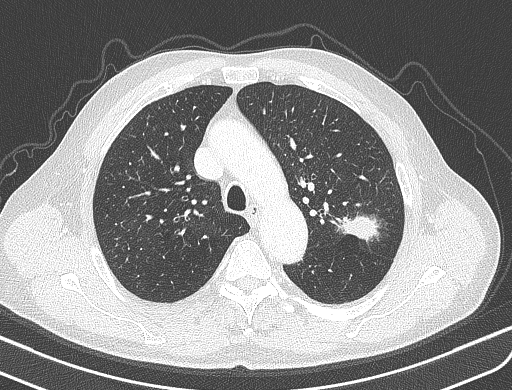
Thoracic CT, axial slice, lung window (level -600, width 1500 HU).
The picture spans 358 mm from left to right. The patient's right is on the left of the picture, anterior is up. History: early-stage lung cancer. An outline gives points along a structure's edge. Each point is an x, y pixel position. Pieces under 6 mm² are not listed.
A solid mass is seen within the upper left lung, with aerated lung around it; it measures about 3.7 x 2.2 cm here. Its outline runs through (365, 212) (373, 216) (379, 215) (382, 218) (382, 226) (379, 230) (378, 235) (374, 238) (368, 238) (365, 242) (362, 242) (356, 235) (351, 236) (343, 232) (336, 232) (331, 224) (334, 218) (340, 218) (343, 216) (347, 217) (350, 215) (356, 217). This is the known early-stage lung cancer.